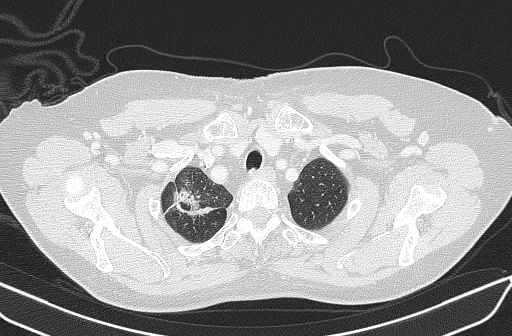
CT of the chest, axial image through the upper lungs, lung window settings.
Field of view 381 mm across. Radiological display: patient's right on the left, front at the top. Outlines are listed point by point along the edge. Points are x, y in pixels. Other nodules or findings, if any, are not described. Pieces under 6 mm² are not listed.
- Findings: A solid lesion is seen within the upper right lung, with aerated lung around it; it measures about 25 x 21 mm here.
- Position: Its outline runs through (184, 183) (187, 185) (191, 193) (195, 196) (194, 199) (195, 202) (199, 204) (201, 207) (200, 210) (195, 214) (193, 213) (190, 215) (184, 213) (172, 205) (171, 203) (172, 200) (174, 199) (174, 192) (179, 186).
- Impression: Primary lung cancer should be considered.